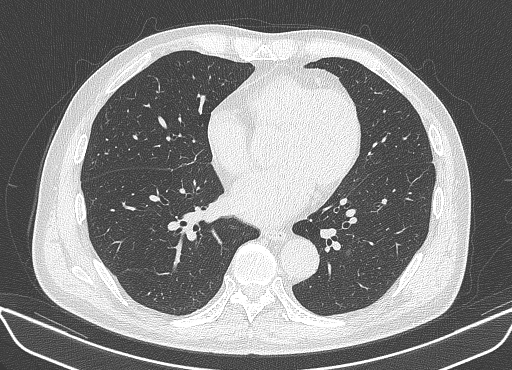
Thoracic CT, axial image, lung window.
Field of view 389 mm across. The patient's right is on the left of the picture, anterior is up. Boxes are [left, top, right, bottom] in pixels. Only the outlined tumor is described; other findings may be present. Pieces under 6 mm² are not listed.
FINDINGS: This slice shows a nodule in the left lung, surrounded by aerated lung, posteriorly, about 11 x 9 mm. Location on the image: [344, 247, 357, 258].
Summary: Primary lung cancer should be considered.